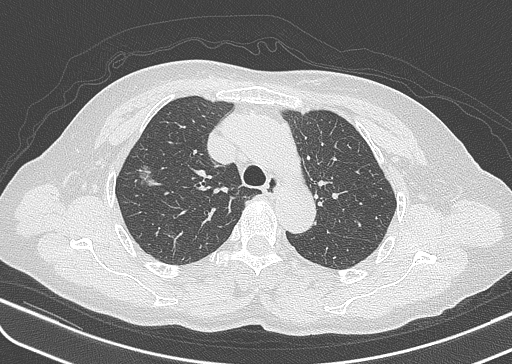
CT of the chest, transverse slice at the level of the upper lung zones, lung window.
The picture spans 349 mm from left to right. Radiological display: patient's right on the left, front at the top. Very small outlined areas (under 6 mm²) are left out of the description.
Nodule in the upper right lung, surrounded by aerated lung, about 17 x 11 mm in this plane. Primary lung cancer should be considered.